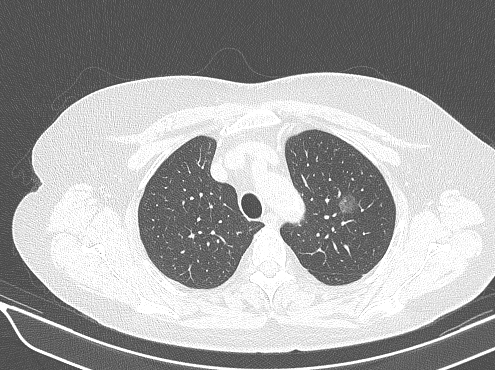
Thoracic CT, transverse slice, lung window settings.
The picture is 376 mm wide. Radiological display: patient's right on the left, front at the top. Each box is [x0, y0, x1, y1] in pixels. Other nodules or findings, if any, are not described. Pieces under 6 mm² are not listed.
This slice shows a nodule within the upper left lung, with aerated lung around it, about 1.6 x 1.6 cm. Location on the image: [338, 194, 356, 212]. Concerning for primary lung cancer.